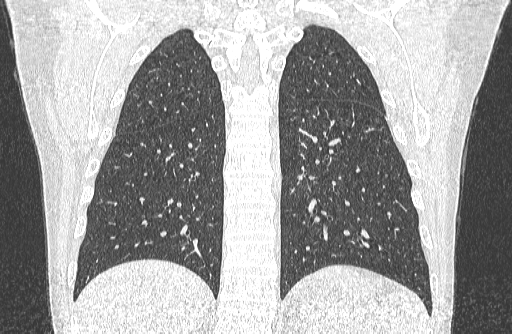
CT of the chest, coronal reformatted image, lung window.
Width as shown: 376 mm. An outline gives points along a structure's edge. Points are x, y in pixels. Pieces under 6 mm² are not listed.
On this image: A nodule is seen in the left lung, surrounded by aerated lung; it measures about 6 by 4 mm here. This plane passes near the tumor's edge. Outline: (302, 173) (305, 173) (305, 176) (299, 177) (299, 174).